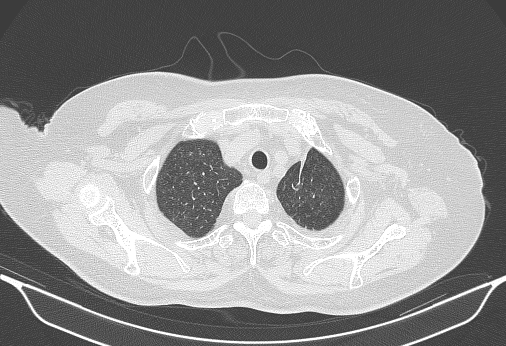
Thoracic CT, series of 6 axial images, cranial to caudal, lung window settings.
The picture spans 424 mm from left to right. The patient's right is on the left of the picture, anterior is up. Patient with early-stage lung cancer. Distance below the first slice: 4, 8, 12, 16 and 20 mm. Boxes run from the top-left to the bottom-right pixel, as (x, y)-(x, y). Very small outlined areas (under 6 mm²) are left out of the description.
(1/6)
The outlined tumor is cut in two separate parts on this slice. The tumor lies within the upper right lung, with aerated lung around it, posteriorly. Part 1 measures about 14 x 11 mm. Part 2 measures about 9 by 4 mm. This slice lies near the upper end of the tumor. Part 1. Location on the image: (183, 203)-(194, 218). Part 2. It lies within (183, 217)-(190, 224).
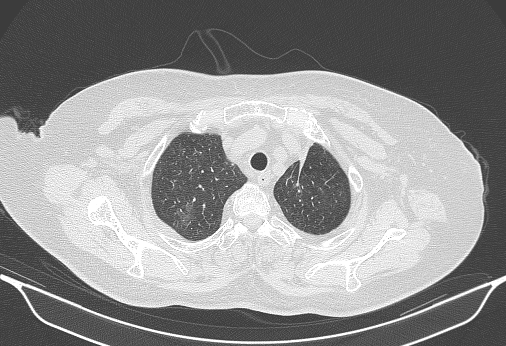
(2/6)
Nodule in the upper right lung, surrounded by aerated lung, posteriorly, about 2.3 x 1.8 cm in this plane. Its bounding box is (177, 200)-(198, 226).
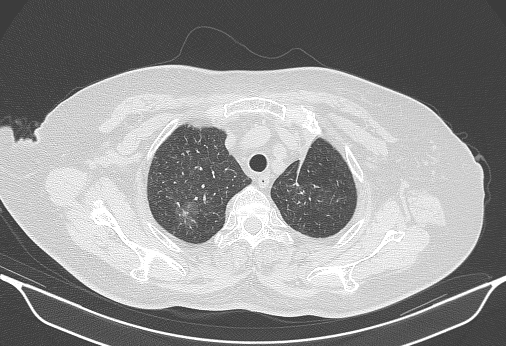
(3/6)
The nodule measures about 2.4 x 2.3 cm here. Position: (175, 200)-(201, 228).
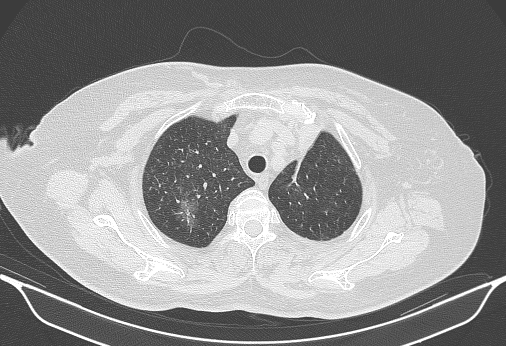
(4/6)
At this level it is about 2.7 x 2.2 cm. Position: (175, 199)-(200, 230).
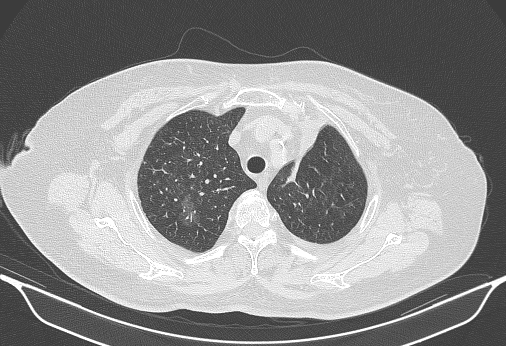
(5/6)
At this level it is about 23 x 18 mm. Its bounding box is (178, 198)-(199, 223).
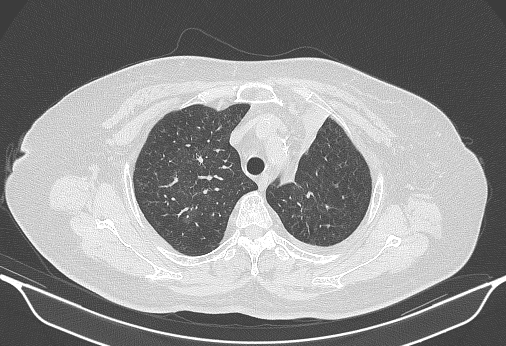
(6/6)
The nodule measures about 16 x 10 mm here. The tumor is larger on the slices above. It lies within (181, 211)-(199, 223).
Summary: The nodule measures 27 by 22 mm at its widest and spans 24 mm craniocaudally. This is the known early-stage lung cancer.